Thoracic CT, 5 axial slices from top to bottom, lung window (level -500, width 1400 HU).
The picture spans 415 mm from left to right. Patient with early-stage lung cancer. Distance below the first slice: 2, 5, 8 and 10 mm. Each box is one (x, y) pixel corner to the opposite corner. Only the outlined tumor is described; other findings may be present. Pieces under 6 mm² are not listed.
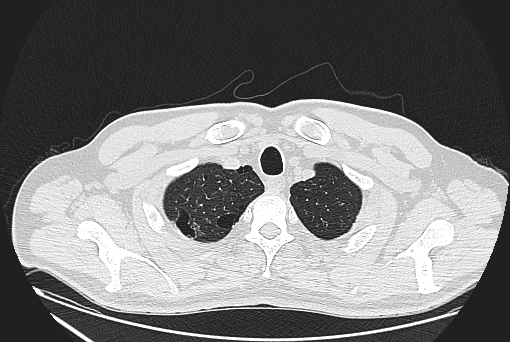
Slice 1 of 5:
This slice shows a nodule in the upper right lung, surrounded by aerated lung, about 8 x 7 mm. This slice lies near the upper end of the tumor. Its bounding box is (219, 189) to (226, 196).
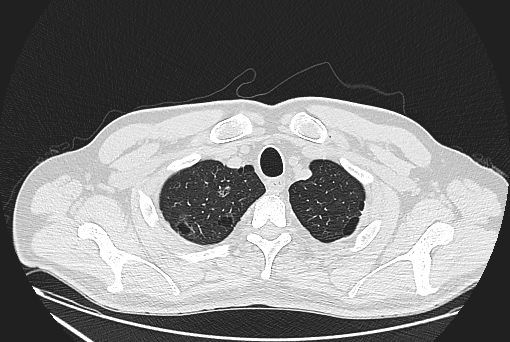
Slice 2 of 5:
At this level it is about 1.2 x 1.0 cm. Its bounding box is (217, 186) to (230, 198).
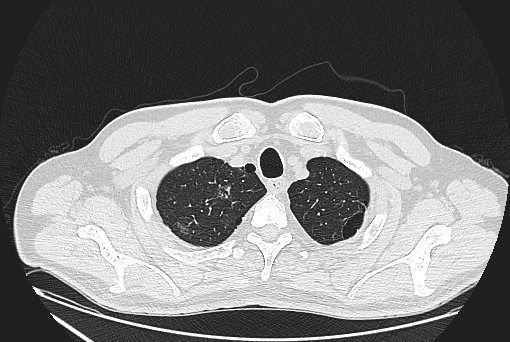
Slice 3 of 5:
It measures about 14 by 12 mm on this slice. It lies within (217, 184) to (232, 198).
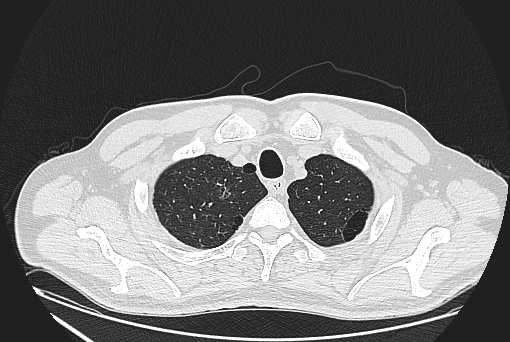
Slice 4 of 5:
At this level it is about 1.2 x 1.1 cm. It lies within (218, 186) to (230, 198).
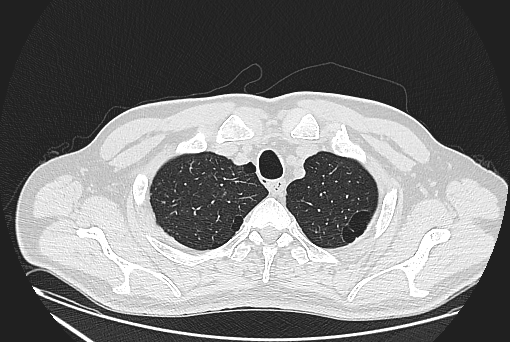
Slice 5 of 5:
It measures about 10 by 8 mm on this slice. It lies within (220, 189) to (229, 198).
IMPRESSION: Nodule measuring 14 by 12 mm on its widest slice and 12 mm from top to bottom, volume about 0.87 mL. This is the known early-stage lung cancer.